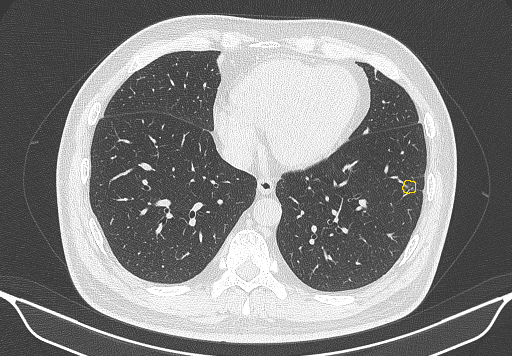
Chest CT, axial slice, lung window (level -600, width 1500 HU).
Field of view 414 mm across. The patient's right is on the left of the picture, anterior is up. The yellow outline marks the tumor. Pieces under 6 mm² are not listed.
A nodule is seen within the lower left lung, with aerated lung around it; it measures about 1.1 x 1.1 cm here. This slice lies near the lower end of the tumor.